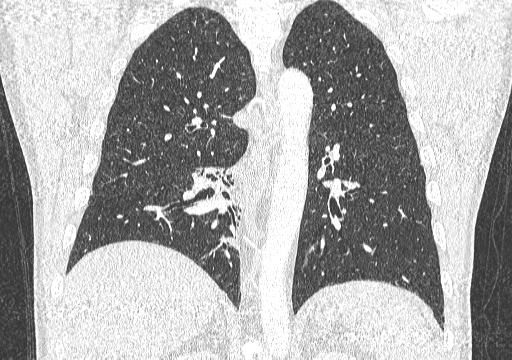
CT of the lungs, coronal reformatted image, lung window.
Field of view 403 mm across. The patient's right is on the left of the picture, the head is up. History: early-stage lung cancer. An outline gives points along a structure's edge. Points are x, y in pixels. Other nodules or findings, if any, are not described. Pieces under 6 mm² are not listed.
A lesion is seen in the right lung; it measures about 2.1 x 1.2 cm here. This plane passes near the tumor's edge. Its outline runs through 206,173 226,173 230,174 230,179 227,179 226,186 222,187 220,181 217,182 206,181 205,179.